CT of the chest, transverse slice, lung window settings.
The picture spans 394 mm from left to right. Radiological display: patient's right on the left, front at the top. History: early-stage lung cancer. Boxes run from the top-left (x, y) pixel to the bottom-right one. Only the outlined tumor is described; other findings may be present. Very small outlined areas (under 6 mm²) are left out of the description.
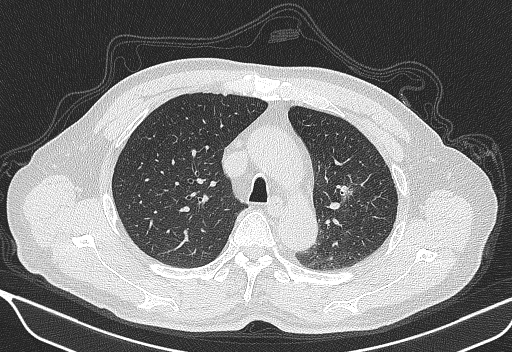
This slice shows a solid nodule within the left lung, with aerated lung around it, about 1.6 x 1.2 cm. It lies within (338, 185) to (354, 203). In keeping with the known early-stage lung cancer.